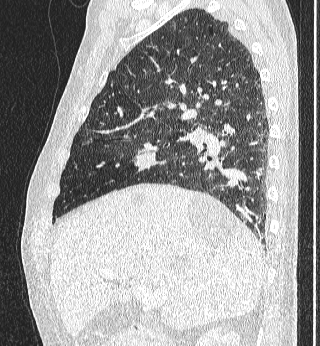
Chest CT, sagittal reformatted image of the right lung, lung window settings.
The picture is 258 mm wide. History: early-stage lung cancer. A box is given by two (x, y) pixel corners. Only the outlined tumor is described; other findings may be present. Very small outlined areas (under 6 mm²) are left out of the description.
On this image: A solid nodule is seen within the lower right lung, with aerated lung around it; it measures about 24 x 20 mm here. Position: (131, 146)-(158, 170).
Impression: In keeping with the known early-stage lung cancer.